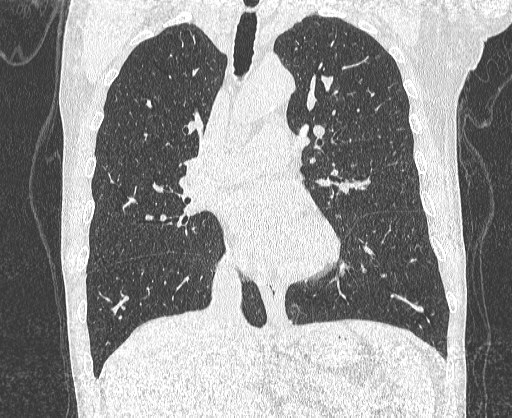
CT of the chest, coronal reconstruction, lung window.
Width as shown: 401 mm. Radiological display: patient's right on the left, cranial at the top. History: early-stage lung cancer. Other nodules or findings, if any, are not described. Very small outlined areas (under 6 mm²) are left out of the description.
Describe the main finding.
This plane shows a ground-glass nodule in the upper left lung, surrounded by aerated lung, about 19 by 17 mm. This is the known early-stage lung cancer.